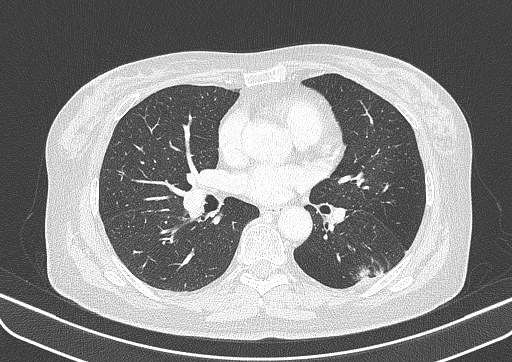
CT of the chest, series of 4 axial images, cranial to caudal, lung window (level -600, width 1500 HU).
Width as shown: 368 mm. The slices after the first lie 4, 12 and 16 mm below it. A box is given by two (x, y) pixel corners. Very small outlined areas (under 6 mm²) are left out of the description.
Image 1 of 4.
This slice shows a lesion in the mid left lung, toward the back, about 18 x 13 mm. This slice lies near the upper end of the tumor. Its bounding box is (358, 266)-(382, 283).
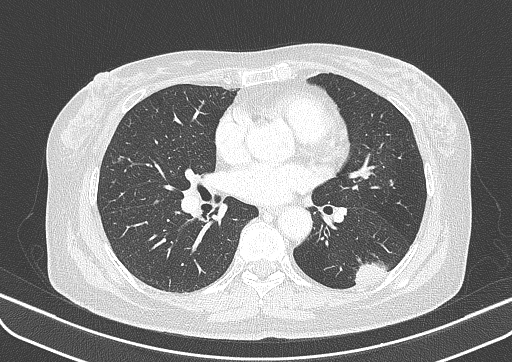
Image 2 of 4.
Two separate areas of tumor are outlined on this slice. The tumor lies within the mid left lung, posteriorly. Part 1 measures about 2.4 x 1.9 cm. Part 2 measures about 6 x 3 mm. Part 1. Location on the image: (352, 262)-(384, 289). Part 2. Location on the image: (385, 265)-(389, 271).
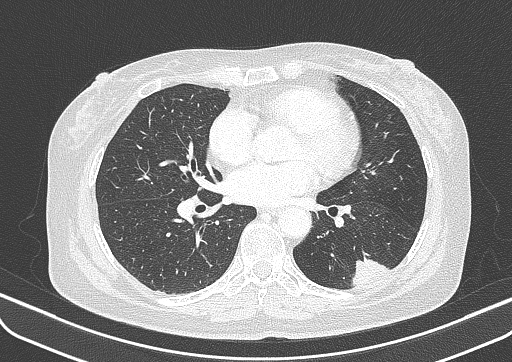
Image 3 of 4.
A solid mass is seen within the mid left lung, posteriorly; it measures about 3.1 x 2.3 cm here. It lies within (351, 257)-(392, 289).
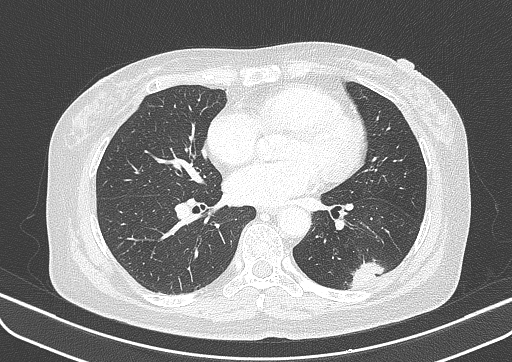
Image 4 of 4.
At this level it is about 28 x 19 mm. Its bounding box is (352, 260)-(385, 290).
IMPRESSION: The solid mass measures 31 by 23 mm at its widest and spans 27 mm craniocaudally. Concerning for primary lung cancer.